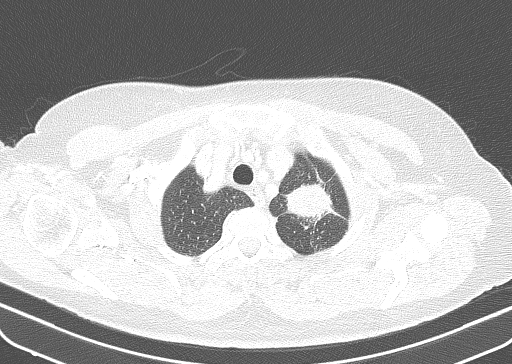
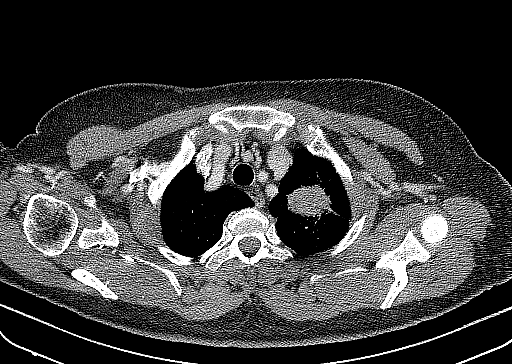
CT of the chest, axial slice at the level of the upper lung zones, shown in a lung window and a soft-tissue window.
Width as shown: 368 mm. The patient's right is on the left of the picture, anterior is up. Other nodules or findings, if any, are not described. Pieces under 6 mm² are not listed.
FINDINGS: Solid mass in the upper left lung, about 37 x 27 mm in this plane. It has a median density of about 55 HU.
Conclusion: Primary lung cancer should be considered.